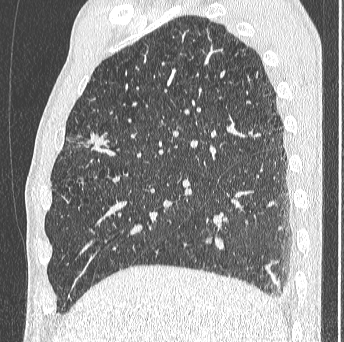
CT of the lungs, sagittal reconstruction of the right lung, lung window.
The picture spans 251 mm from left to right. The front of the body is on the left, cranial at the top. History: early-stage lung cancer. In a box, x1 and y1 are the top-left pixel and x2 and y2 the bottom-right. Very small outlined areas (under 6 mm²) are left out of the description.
Findings: This plane shows a solid nodule in the mid right lung, surrounded by aerated lung, toward the front, about 1.9 x 1.0 cm. Its bounding box is x1=84 y1=134 x2=108 y2=145.
Impression: In keeping with the known early-stage lung cancer.